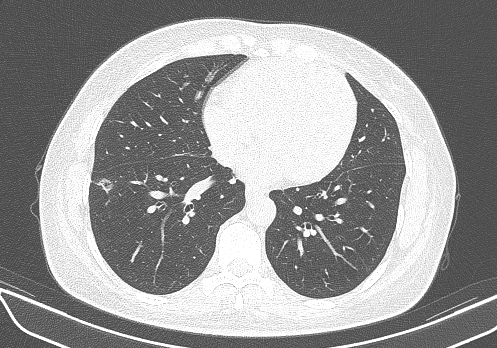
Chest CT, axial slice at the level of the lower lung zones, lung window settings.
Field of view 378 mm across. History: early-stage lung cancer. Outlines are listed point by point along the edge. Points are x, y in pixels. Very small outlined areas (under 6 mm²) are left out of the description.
Findings: This slice shows a nodule in the lower right lung, surrounded by aerated lung, about 1.4 x 1.2 cm. Outline: (102, 177) (109, 179) (113, 183) (107, 193) (105, 193) (98, 184) (100, 178).
Impression: In keeping with the known early-stage lung cancer.